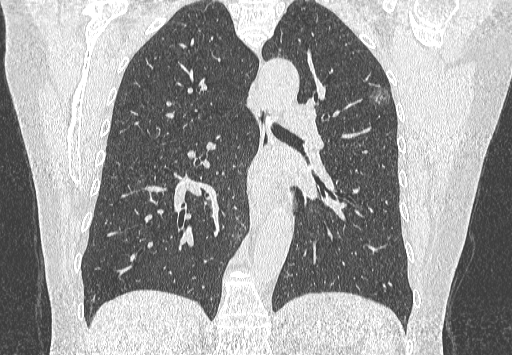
Chest CT, coronal reformatted image, lung window settings.
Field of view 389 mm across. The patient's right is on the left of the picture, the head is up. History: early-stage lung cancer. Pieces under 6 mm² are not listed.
There is a nodule within the left lung, with aerated lung around it, measuring about 19 x 15 mm on this plane. This is the known early-stage lung cancer.